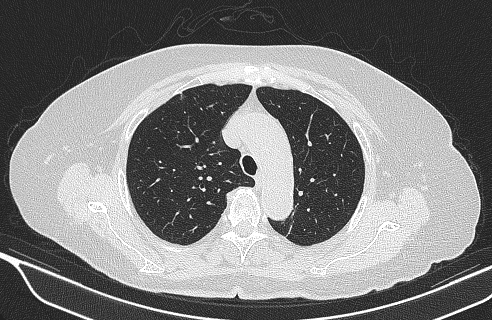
Thoracic CT, transverse slice through the upper lungs, lung window.
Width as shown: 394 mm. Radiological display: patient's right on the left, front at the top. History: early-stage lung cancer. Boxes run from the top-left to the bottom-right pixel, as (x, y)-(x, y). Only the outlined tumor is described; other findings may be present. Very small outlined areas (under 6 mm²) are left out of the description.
FINDINGS: A nodule is seen within the upper right lung, toward the front; it measures about 7 x 6 mm here. This slice lies near the upper end of the tumor. Location on the image: (178, 94)-(184, 101).